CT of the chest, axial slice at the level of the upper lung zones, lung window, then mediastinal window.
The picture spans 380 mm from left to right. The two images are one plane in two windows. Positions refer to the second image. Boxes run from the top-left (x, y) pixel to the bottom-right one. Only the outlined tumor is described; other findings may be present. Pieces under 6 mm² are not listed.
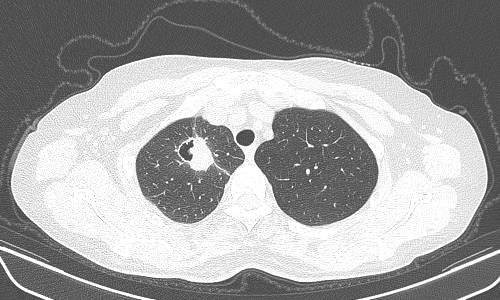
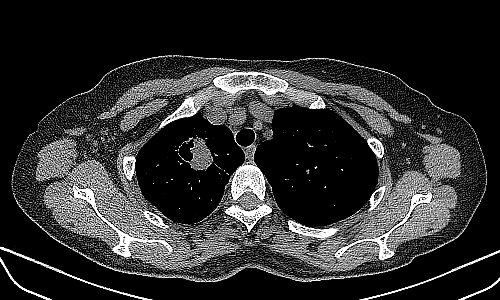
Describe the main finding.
A mass is seen within the upper right lung, with aerated lung around it; it measures about 3.1 x 2.7 cm here. Suspicious for primary lung cancer.
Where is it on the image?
Location on the image: (176, 137) to (212, 171).